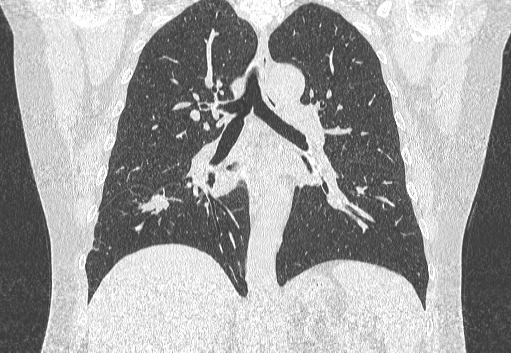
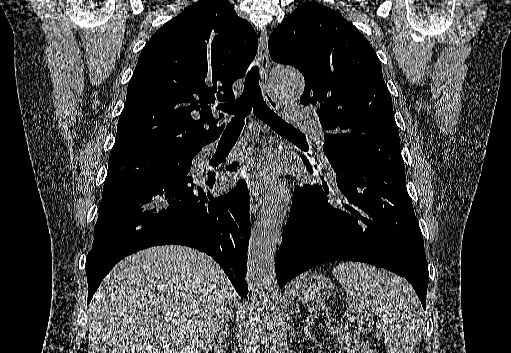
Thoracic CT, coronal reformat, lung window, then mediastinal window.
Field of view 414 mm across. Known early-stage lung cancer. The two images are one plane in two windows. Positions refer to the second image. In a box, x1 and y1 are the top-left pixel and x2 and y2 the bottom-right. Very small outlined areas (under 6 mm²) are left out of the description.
This plane shows a nodule in the right lung, surrounded by aerated lung, about 3.1 x 2.0 cm. Location on the image: x1=138 y1=191 x2=172 y2=216. In keeping with the known early-stage lung cancer.